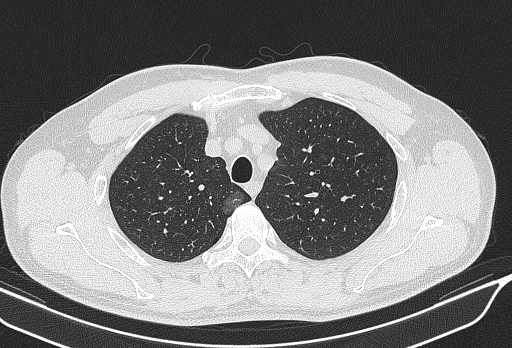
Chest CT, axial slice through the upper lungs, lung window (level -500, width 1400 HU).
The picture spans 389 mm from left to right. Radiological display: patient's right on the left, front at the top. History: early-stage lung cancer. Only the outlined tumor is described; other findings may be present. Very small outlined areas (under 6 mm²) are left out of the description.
FINDINGS: Nodule within the upper right lung, about 21 by 13 mm in this plane.
IMPRESSION: This is the known early-stage lung cancer.